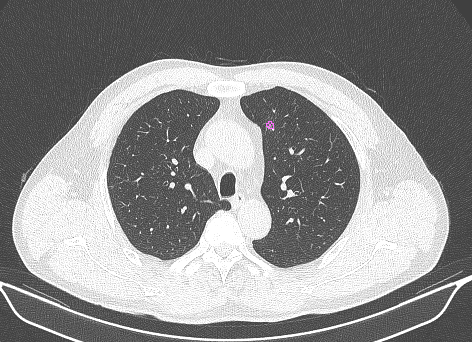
CT of the chest, transverse slice at the level of the upper lung zones, lung window.
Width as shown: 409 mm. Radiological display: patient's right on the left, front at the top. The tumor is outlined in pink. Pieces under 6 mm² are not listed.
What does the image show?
There is a nodule in the upper left lung, surrounded by aerated lung, anteriorly, measuring about 6 by 5 mm on this slice. This slice lies near the lower end of the tumor.